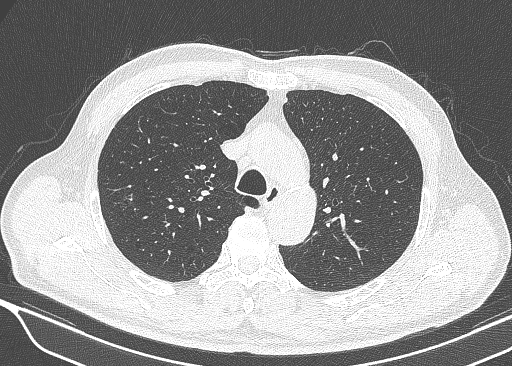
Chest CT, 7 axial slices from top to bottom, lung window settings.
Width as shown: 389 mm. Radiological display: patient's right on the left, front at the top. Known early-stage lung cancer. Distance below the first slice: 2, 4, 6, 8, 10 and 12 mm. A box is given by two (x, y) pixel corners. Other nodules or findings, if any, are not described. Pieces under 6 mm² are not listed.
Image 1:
A nodule is seen in the upper right lung, surrounded by aerated lung; it measures about 11 by 9 mm here. Its bounding box is (124, 194)-(134, 207).
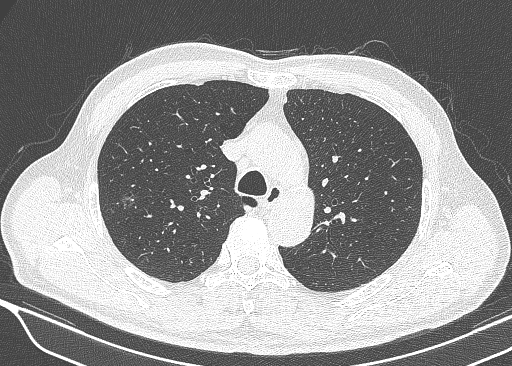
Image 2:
At this level it is about 13 by 10 mm. It lies within (123, 193)-(135, 208).
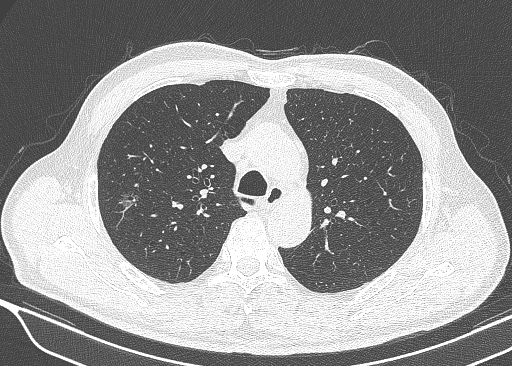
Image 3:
At this level it is about 15 by 14 mm.
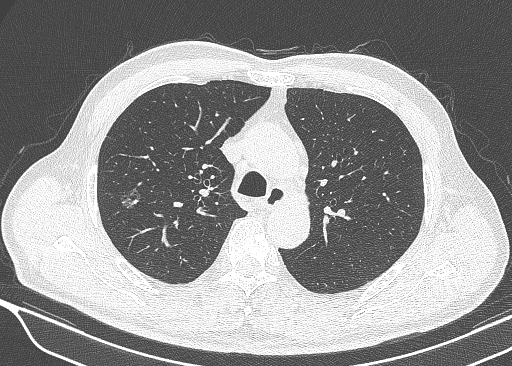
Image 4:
The nodule measures about 1.6 x 1.5 cm here.
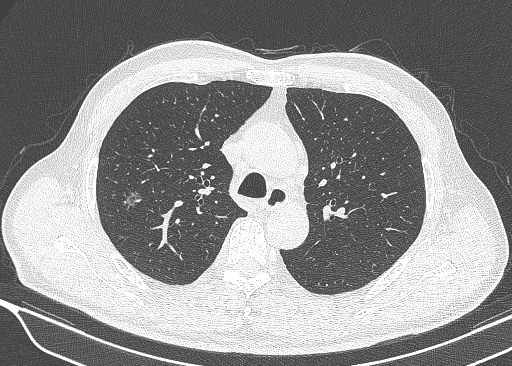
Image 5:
It measures about 1.6 x 1.5 cm on this slice.
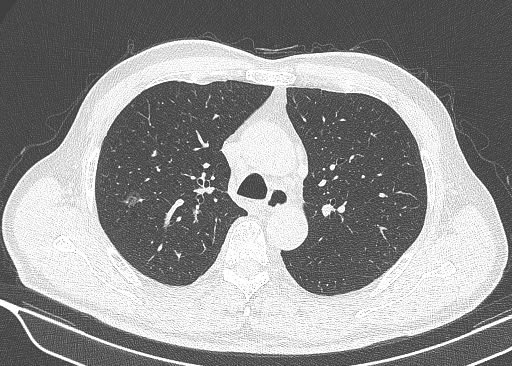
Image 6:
This slice shows a nodule within the right lung, with aerated lung around it, about 1.6 x 1.2 cm.
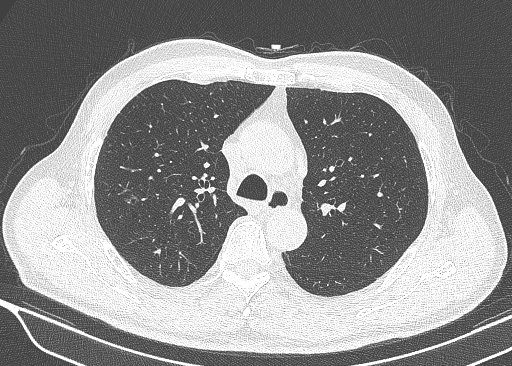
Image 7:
At this level it is about 1.2 x 1.1 cm. Its bounding box is (125, 191)-(139, 206).
Impression: Nodule measuring 1.6 x 1.5 cm on its widest slice and 17 mm from top to bottom, volume about 1.6 mL. In keeping with the known early-stage lung cancer.